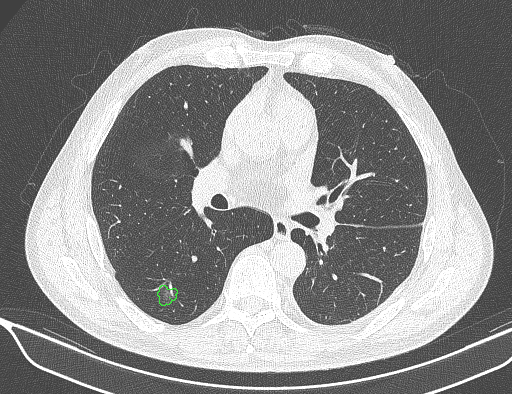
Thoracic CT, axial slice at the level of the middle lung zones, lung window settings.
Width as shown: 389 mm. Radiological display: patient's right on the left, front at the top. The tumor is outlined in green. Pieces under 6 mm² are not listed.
On this image: A ground-glass nodule is seen in the mid right lung, surrounded by aerated lung, toward the back; it measures about 1.6 x 1.4 cm here.
Summary: Suspicious for primary lung cancer.